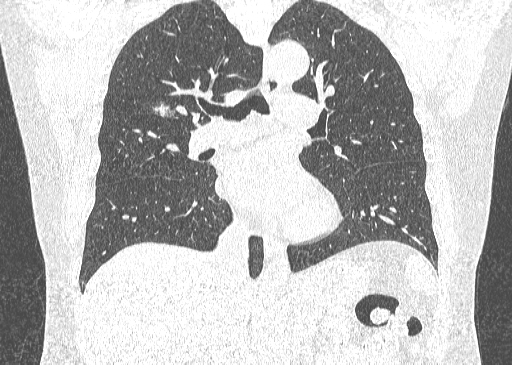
Chest CT, coronal reconstruction, lung window (level -700, width 1500 HU).
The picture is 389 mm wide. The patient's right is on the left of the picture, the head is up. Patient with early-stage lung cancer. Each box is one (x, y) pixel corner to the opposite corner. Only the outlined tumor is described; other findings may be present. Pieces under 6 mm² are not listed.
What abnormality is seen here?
This plane shows a nodule in the right lung, surrounded by aerated lung, about 21 by 13 mm. In keeping with the known early-stage lung cancer.
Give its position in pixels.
Its bounding box is (147, 101) to (173, 117).